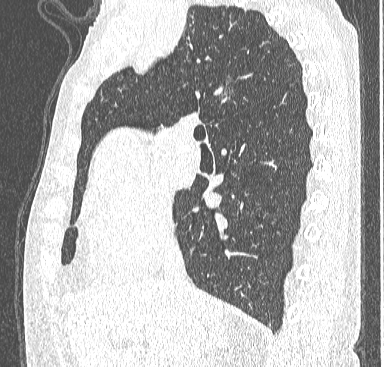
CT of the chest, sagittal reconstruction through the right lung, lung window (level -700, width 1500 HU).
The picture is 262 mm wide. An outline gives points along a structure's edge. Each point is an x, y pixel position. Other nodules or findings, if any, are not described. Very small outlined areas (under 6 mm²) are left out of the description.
Description: A nodule is seen within the upper right lung; it measures about 15 by 13 mm here. Its outline runs through 227,82 228,84 229,82 232,82 233,84 233,91 235,94 235,100 233,102 224,102 219,96 219,92 222,90.
Conclusion: Concerning for primary lung cancer.